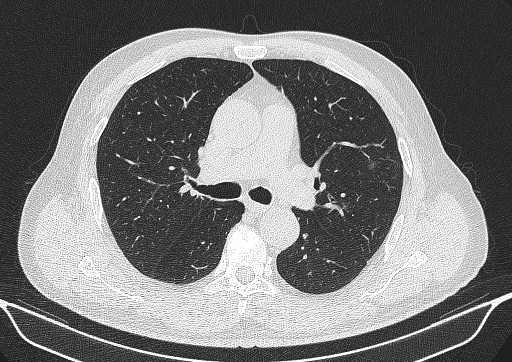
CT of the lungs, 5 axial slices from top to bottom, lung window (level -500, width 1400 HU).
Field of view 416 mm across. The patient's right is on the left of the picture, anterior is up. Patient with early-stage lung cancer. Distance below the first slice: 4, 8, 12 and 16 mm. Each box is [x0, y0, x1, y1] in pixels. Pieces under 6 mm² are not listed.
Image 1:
There is a nodule within the mid left lung, with aerated lung around it, measuring about 11 by 9 mm on this slice. The tumor is larger on the slices below. It lies within [367, 159, 379, 169].
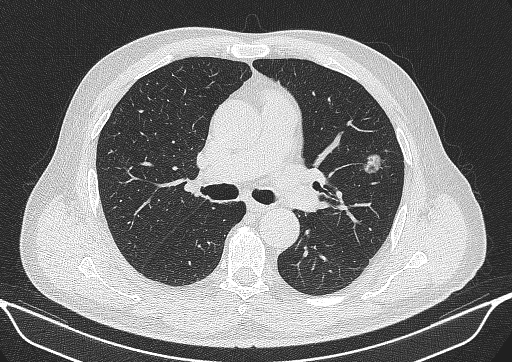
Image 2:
The solid nodule measures about 1.9 x 1.6 cm here. It lies within [364, 153, 382, 173].
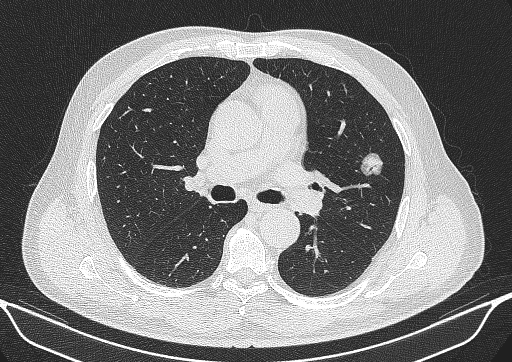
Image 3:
The solid nodule measures about 2.2 x 2.0 cm here. It lies within [360, 153, 384, 177].
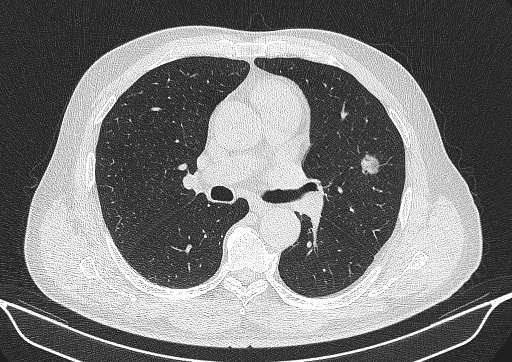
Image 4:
The solid nodule measures about 1.9 x 1.8 cm here. Location on the image: [360, 154, 379, 176].
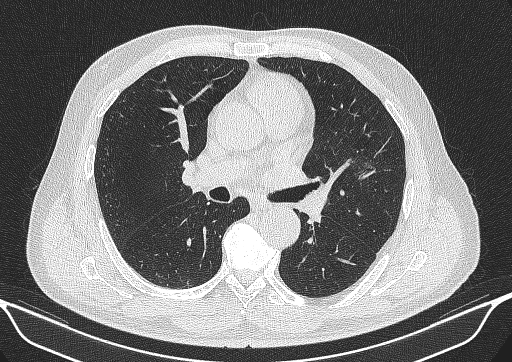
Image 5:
The nodule measures about 1.8 x 1.2 cm here. Location on the image: [360, 158, 376, 177].
Summary: Solid nodule measuring 22 by 20 mm on its widest slice and 21 mm from top to bottom, volume about 3.7 mL. In keeping with the known early-stage lung cancer.